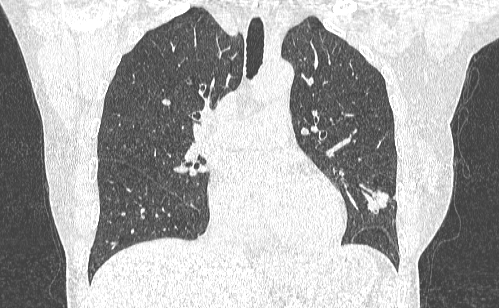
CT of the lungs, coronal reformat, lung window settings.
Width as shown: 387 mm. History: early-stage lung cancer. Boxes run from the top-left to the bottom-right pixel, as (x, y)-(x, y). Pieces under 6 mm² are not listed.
FINDINGS: There is a nodule within the lower left lung, with aerated lung around it, measuring about 20 x 18 mm on this plane. It lies within (368, 190)-(386, 211).
Conclusion: In keeping with the known early-stage lung cancer.